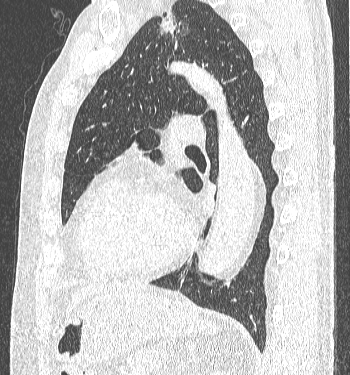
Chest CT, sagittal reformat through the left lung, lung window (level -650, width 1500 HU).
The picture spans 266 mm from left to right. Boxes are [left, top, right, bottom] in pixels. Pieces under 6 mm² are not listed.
Findings: A nodule is seen in the upper left lung, surrounded by aerated lung; it measures about 26 by 25 mm here. It lies within [158, 11, 189, 41].
Summary: Primary lung cancer should be considered.